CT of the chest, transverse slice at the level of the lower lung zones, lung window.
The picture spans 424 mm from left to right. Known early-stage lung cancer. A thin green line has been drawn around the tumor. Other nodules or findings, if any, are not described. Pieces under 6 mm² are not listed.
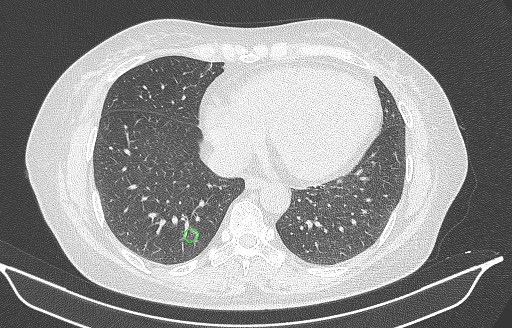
FINDINGS: Nodule within the lower right lung, with aerated lung around it, posteriorly, about 12 x 10 mm in this plane.
Impression: This is the known early-stage lung cancer.